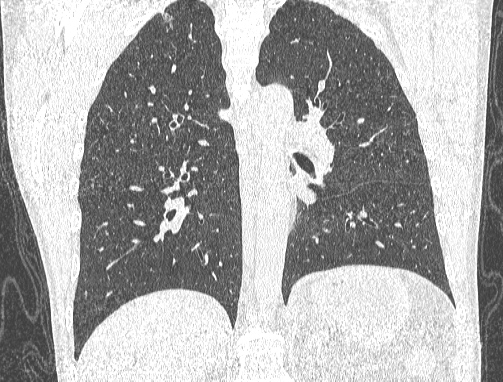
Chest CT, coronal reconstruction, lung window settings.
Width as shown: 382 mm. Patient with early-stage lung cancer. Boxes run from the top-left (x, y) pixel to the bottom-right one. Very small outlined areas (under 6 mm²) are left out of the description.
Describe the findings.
This plane shows a nodule in the upper right lung, surrounded by aerated lung, about 14 by 10 mm. This is the known early-stage lung cancer.
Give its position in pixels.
It lies within (162, 12) to (172, 27).